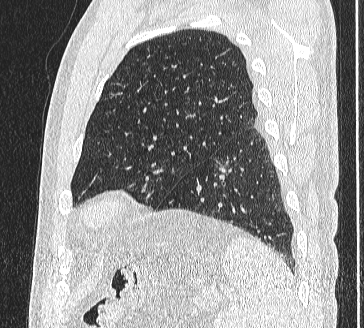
CT of the chest, sagittal reformatted image through the left lung, lung window (level -500, width 1400 HU).
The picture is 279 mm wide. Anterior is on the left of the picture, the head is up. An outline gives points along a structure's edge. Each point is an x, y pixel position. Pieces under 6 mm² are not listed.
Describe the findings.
This plane shows a nodule in the lower left lung, surrounded by aerated lung, about 13 x 5 mm. This plane passes near the tumor's edge.
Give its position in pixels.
Outline: (221, 165) (226, 173) (226, 177) (224, 181) (222, 180) (221, 177) (220, 170).